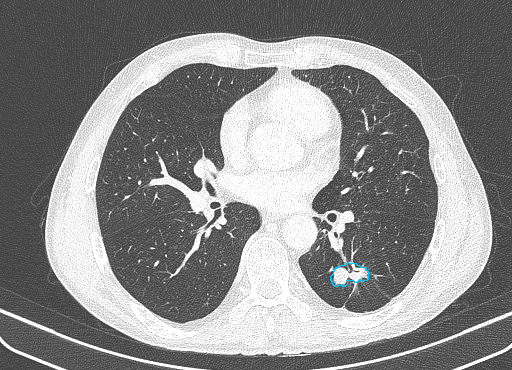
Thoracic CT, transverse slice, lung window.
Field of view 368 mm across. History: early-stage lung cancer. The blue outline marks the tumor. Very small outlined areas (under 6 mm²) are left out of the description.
A solid nodule is seen within the mid left lung, with aerated lung around it, toward the back; it measures about 2.7 x 1.5 cm here. In keeping with the known early-stage lung cancer.